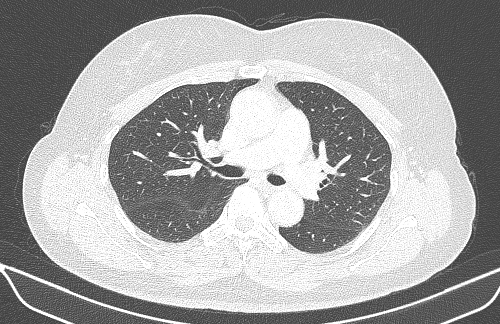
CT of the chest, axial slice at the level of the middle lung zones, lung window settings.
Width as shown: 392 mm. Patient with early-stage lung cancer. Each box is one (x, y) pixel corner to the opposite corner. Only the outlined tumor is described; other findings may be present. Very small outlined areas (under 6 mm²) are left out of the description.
Findings: This slice shows a nodule in the mid right lung, toward the back, about 11 x 9 mm. The tumor is larger on the slices below. Location on the image: (197, 201) to (207, 214).